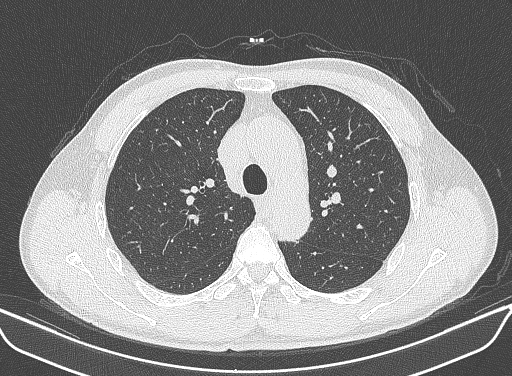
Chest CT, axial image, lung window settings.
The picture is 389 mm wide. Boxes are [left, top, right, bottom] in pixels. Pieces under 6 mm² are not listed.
Description: This slice shows a nodule in the left lung, surrounded by aerated lung, posteriorly, about 11 by 6 mm. This slice lies near the lower end of the tumor. Its bounding box is [337, 264, 350, 271].